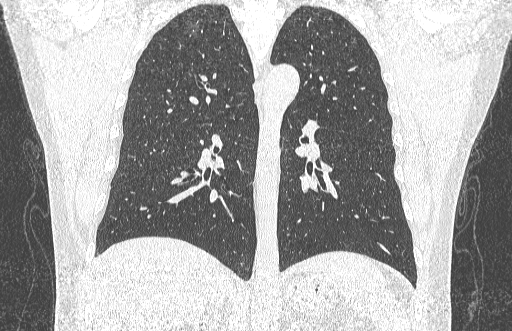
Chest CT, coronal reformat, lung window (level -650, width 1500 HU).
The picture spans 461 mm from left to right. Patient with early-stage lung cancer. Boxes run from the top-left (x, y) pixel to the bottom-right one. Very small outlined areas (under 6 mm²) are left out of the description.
{"findings": "This plane shows a pure ground-glass nodule within the upper right lung, with aerated lung around it, about 19 by 16 mm.", "position": "It lies within (185, 22) to (201, 37).", "impression": "This is the known early-stage lung cancer."}